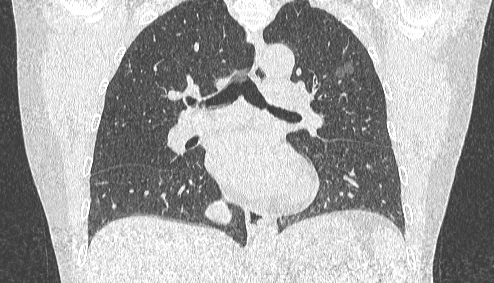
Thoracic CT, coronal reformat, lung window settings.
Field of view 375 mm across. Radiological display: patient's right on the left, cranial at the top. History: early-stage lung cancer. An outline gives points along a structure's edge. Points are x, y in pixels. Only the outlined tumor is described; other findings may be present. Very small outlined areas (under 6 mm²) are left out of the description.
FINDINGS: There is a nodule in the upper left lung, surrounded by aerated lung, measuring about 16 by 12 mm on this plane. Its edge follows 345,61 348,64 350,64 354,70 354,73 345,74 343,77 336,77 335,72 337,68 340,66 341,63.
Impression: In keeping with the known early-stage lung cancer.